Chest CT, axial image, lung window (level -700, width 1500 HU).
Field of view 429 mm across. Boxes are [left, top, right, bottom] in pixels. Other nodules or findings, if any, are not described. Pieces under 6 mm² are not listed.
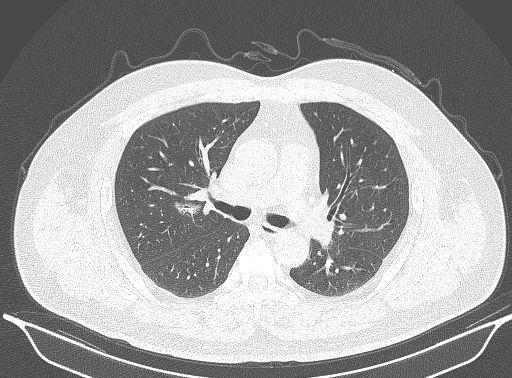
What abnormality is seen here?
There is a nodule in the right lung, measuring about 2.4 x 1.3 cm on this slice. Suspicious for primary lung cancer.
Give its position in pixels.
Location on the image: [174, 201, 201, 215].